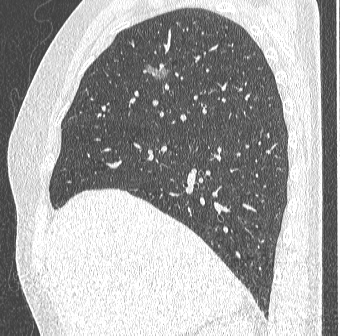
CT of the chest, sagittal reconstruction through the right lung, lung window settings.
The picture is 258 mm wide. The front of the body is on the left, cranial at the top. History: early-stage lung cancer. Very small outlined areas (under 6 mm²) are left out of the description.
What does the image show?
A nodule is seen in the upper right lung, surrounded by aerated lung; it measures about 19 by 15 mm here. This is the known early-stage lung cancer.